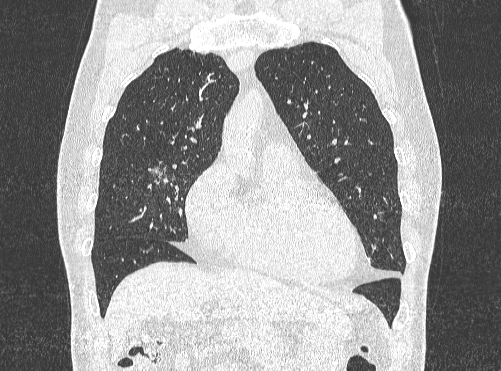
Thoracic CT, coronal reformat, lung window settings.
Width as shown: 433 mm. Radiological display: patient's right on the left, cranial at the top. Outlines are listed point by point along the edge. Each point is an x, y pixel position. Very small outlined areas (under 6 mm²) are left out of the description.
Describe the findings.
A pure ground-glass nodule is seen within the mid right lung, with aerated lung around it; it measures about 20 x 18 mm here. Primary lung cancer should be considered.
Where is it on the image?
Outline: (158, 163) (165, 164) (166, 174) (168, 176) (168, 179) (162, 184) (156, 183) (155, 182) (155, 177) (150, 172) (150, 169).